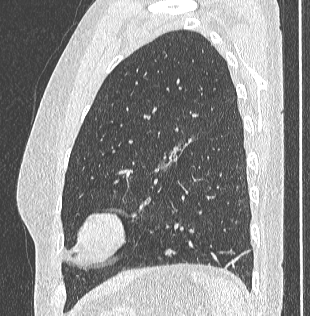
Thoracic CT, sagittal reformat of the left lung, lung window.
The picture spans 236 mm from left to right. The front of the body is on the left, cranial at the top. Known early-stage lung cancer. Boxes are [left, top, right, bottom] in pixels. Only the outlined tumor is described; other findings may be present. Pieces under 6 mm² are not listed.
On this image: A nodule is seen within the left lung, with aerated lung around it; it measures about 24 x 14 mm here. Location on the image: [158, 147, 180, 174].
IMPRESSION: This is the known early-stage lung cancer.